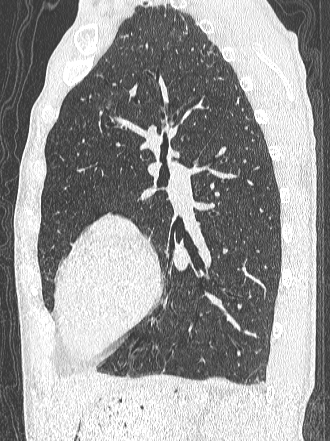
Thoracic CT, sagittal reformatted image of the left lung, lung window settings.
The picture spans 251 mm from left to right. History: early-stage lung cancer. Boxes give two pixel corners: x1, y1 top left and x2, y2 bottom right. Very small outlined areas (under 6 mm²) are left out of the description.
On this image: Two separate areas of tumor are outlined on this plane. The tumor lies within the upper left lung, with aerated lung around it, toward the front. Part 1 measures about 12 by 8 mm. Part 2 measures about 5 by 3 mm. Only the margin of the tumor lies in this plane. Part 1. Position: x1=103 y1=97 x2=112 y2=110. Part 2. Its bounding box is x1=99 y1=110 x2=102 y2=116.